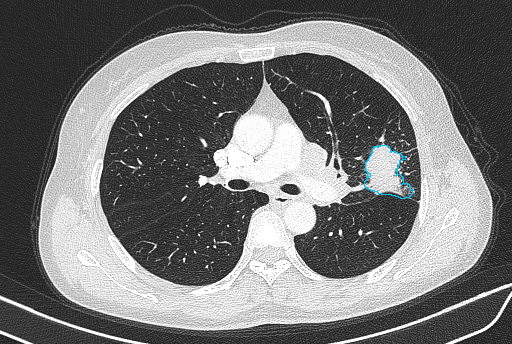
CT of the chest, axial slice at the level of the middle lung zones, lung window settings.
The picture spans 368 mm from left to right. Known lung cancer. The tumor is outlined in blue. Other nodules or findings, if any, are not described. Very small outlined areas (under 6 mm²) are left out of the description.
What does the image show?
This slice shows a solid mass in the mid left lung, surrounded by aerated lung, about 43 by 34 mm. This is the known lung cancer.